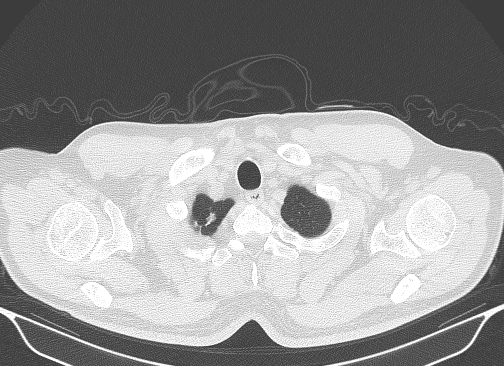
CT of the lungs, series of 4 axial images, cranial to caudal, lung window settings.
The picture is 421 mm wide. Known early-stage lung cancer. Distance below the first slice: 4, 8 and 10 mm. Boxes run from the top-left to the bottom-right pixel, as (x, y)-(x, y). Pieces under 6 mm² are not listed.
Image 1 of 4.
The outlined tumor is cut in two separate parts on this slice. The tumor lies in the upper right lung, surrounded by aerated lung. Part 1 measures about 13 by 8 mm. Part 2 measures about 8 x 7 mm. Part 1. It lies within (205, 212)-(215, 225). Part 2. Its bounding box is (194, 220)-(201, 228).
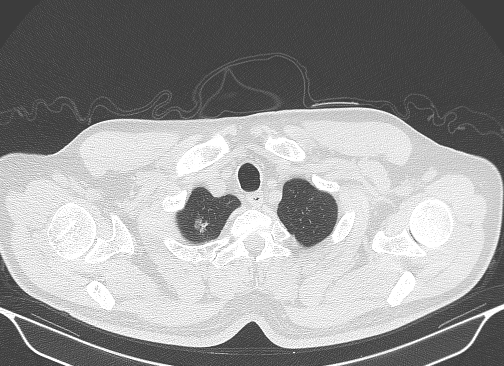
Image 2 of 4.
Nodule within the upper right lung, with aerated lung around it, about 2.0 x 1.6 cm in this plane. Location on the image: (192, 214)-(214, 233).
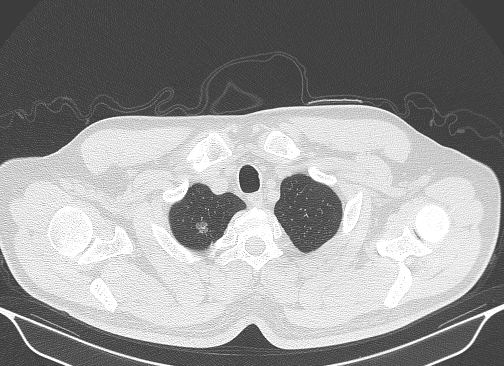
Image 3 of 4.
The nodule measures about 1.2 x 1.1 cm here. Its bounding box is (196, 220)-(208, 233).
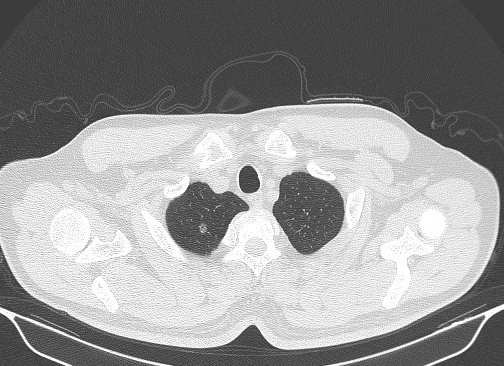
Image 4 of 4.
The nodule measures about 11 x 9 mm here. Its bounding box is (197, 222)-(207, 233).
Conclusion: The nodule measures 2.0 x 1.6 cm at its widest and spans 17 mm craniocaudally. In keeping with the known early-stage lung cancer.